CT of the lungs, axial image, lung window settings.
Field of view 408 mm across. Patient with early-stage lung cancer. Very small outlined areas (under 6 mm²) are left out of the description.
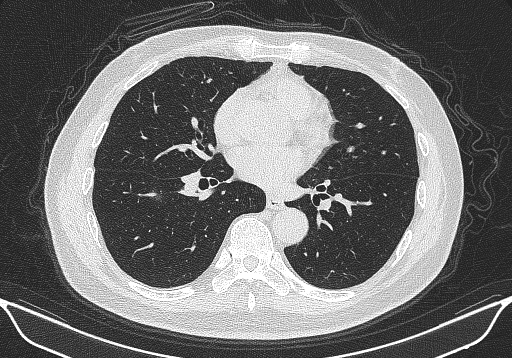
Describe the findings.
Nodule within the right lung, with aerated lung around it, about 19 x 17 mm in this plane. In keeping with the known early-stage lung cancer.